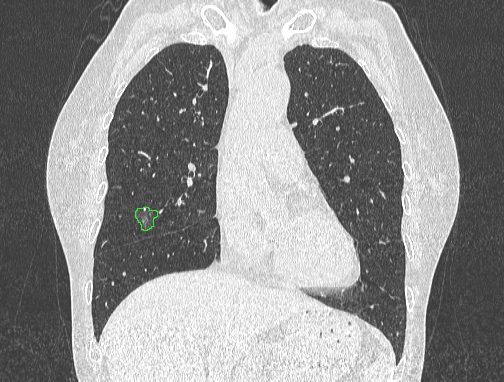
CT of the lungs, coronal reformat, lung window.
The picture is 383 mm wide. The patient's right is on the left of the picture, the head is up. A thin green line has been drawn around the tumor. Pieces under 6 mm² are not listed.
- Findings: This plane shows a nodule in the right lung, surrounded by aerated lung, about 17 x 16 mm.
- Impression: Primary lung cancer should be considered.